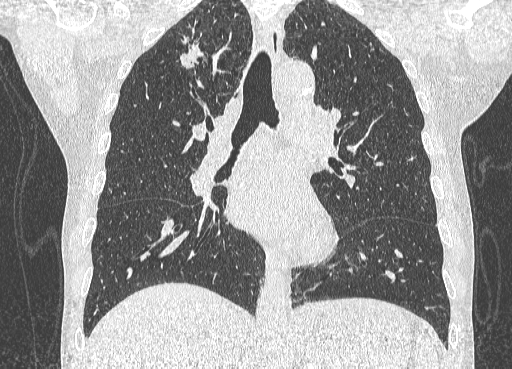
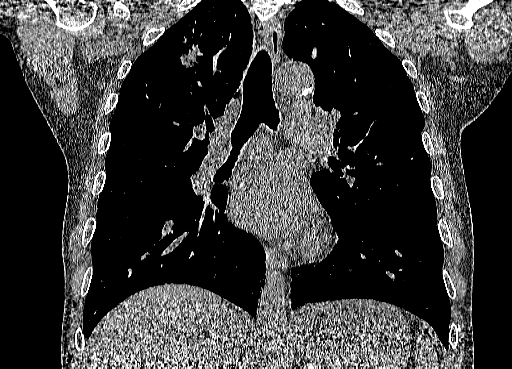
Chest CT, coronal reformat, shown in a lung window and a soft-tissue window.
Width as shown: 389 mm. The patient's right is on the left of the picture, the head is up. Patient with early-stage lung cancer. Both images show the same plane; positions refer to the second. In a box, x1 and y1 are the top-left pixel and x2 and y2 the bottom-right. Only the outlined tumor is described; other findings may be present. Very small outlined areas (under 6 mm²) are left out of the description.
- Findings: This plane shows a solid nodule within the upper right lung, with aerated lung around it, about 26 x 21 mm.
- Position: x1=180 y1=37 x2=202 y2=67.
- Impression: This is the known early-stage lung cancer.